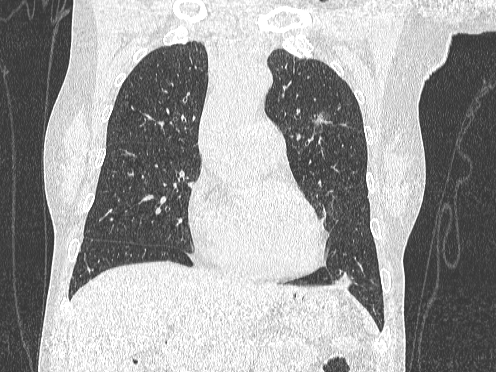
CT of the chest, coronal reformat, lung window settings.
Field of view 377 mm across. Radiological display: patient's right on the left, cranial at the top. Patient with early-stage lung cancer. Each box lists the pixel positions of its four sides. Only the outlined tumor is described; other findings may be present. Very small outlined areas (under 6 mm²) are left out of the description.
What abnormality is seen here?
This plane shows a nodule in the left lung, surrounded by aerated lung, about 2.0 x 1.6 cm. This is the known early-stage lung cancer.
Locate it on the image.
Location on the image: left=312, top=111, right=330, bottom=131.